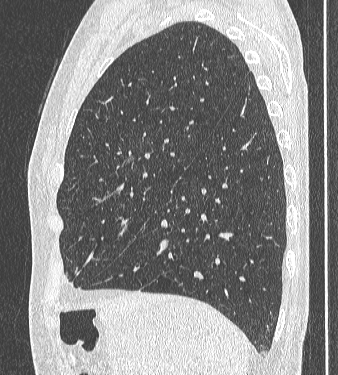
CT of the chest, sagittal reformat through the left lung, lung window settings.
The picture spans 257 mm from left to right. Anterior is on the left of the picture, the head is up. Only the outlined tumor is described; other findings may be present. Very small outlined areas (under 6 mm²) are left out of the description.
{"findings": "There is a lesion in the mid left lung, surrounded by aerated lung, measuring about 16 x 9 mm on this plane. This plane passes near the tumor's edge."}